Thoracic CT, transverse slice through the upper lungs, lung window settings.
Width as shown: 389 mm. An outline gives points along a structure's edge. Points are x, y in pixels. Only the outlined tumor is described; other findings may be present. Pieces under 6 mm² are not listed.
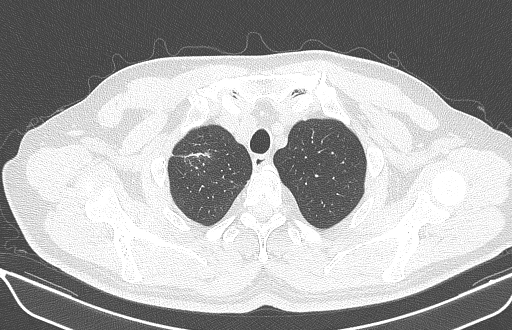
There is a lesion in the upper right lung, surrounded by aerated lung, measuring about 16 by 13 mm on this slice. The tumor is larger on the slices below. Its outline runs through (192, 150) (207, 151) (209, 153) (209, 156) (203, 164) (196, 164) (189, 157) (189, 153).